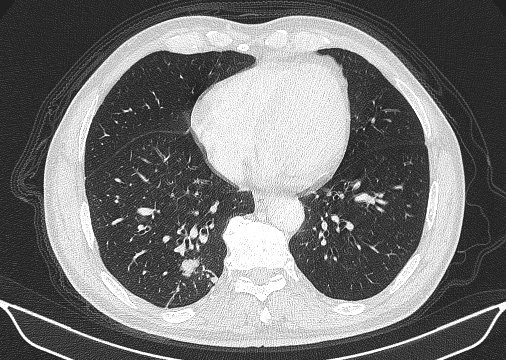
CT of the chest, axial image at the level of the lower lung zones, lung window (level -500, width 1400 HU).
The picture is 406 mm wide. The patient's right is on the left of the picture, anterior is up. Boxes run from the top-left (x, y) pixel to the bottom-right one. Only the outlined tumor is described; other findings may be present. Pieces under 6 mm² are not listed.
- Findings: The outlined tumor is cut in two separate parts on this slice. The tumor lies in the lower right lung, surrounded by aerated lung, toward the back. Part 1 measures about 2.3 x 2.1 cm. Part 2 measures about 6 by 4 mm. The tumor is larger on the slices below.
- Position: Part 1. Its bounding box is (179, 257) to (204, 282). Part 2. Its bounding box is (210, 272) to (214, 278).